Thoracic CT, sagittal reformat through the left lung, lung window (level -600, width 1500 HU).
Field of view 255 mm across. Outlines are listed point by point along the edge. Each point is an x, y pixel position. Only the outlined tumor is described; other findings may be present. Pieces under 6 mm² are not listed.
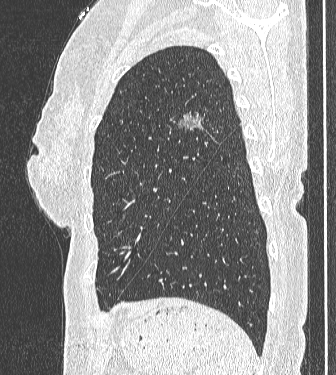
FINDINGS: This plane shows a nodule within the left lung, with aerated lung around it, about 20 x 17 mm. Outline: (182, 112) (190, 112) (192, 115) (197, 115) (201, 117) (202, 118) (201, 127) (197, 127) (193, 131) (192, 129) (186, 128) (179, 129) (178, 121) (182, 117).
Impression: Primary lung cancer should be considered.